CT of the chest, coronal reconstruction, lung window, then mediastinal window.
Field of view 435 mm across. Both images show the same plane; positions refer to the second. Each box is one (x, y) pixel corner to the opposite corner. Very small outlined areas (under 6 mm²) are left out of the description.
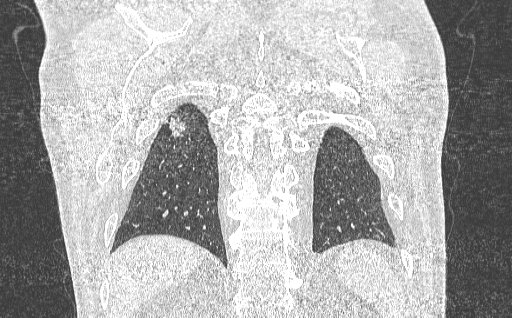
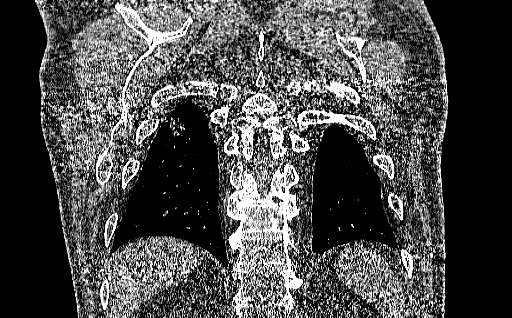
A solid lesion is seen in the mid right lung, surrounded by aerated lung; it measures about 20 x 19 mm here. It lies within (168, 119) to (186, 139). Concerning for primary lung cancer.